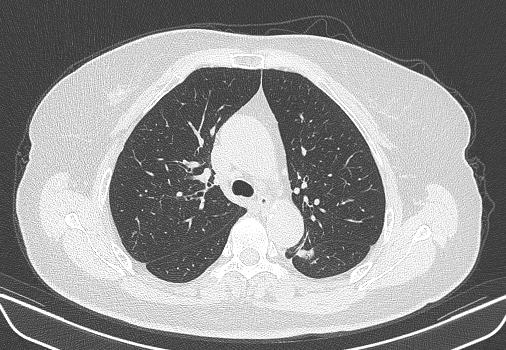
Thoracic CT, axial image, lung window.
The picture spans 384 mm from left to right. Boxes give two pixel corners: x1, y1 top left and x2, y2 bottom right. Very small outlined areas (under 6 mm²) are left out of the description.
Findings: A nodule is seen in the left lung, posteriorly; it measures about 14 x 12 mm here. Its bounding box is x1=297 y1=245 x2=314 y2=258.
Summary: Primary lung cancer should be considered.